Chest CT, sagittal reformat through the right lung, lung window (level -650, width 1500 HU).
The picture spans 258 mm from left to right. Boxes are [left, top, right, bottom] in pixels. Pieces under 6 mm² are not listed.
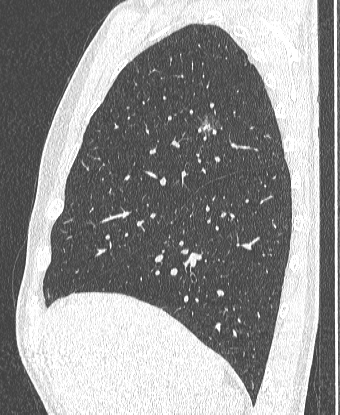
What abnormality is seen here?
This plane shows a nodule within the right lung, with aerated lung around it, about 2.0 x 1.5 cm. Suspicious for primary lung cancer.
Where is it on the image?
Its bounding box is [199, 113, 218, 137].